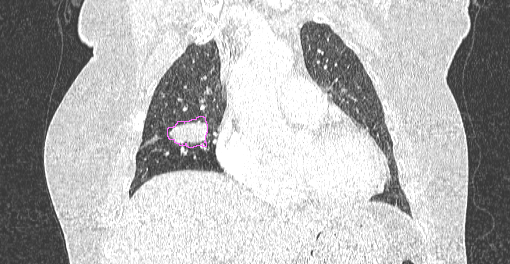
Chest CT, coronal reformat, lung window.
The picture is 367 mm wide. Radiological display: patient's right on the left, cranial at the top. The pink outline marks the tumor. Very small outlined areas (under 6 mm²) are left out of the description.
There is a lesion within the mid right lung, with aerated lung around it, measuring about 30 x 25 mm on this plane. Primary lung cancer should be considered.